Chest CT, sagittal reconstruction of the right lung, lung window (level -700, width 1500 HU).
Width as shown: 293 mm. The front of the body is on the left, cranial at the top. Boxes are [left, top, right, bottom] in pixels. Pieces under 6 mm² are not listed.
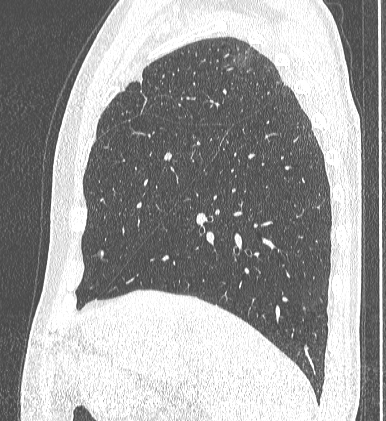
This plane shows a nodule in the upper right lung, surrounded by aerated lung, posteriorly, about 14 x 11 mm. Position: [232, 50, 246, 66]. Suspicious for primary lung cancer.